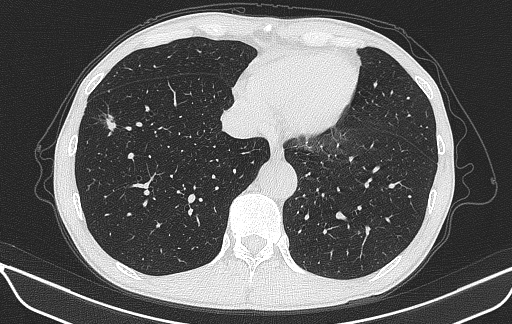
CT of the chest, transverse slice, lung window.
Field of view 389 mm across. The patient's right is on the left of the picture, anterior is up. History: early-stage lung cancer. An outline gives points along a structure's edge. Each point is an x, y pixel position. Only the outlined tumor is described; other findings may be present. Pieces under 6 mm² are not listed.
This slice shows a nodule in the lower right lung, surrounded by aerated lung, about 15 by 12 mm. Outline: 106,114 115,116 118,119 117,121 118,124 114,129 107,129 103,126 101,117. This is the known early-stage lung cancer.